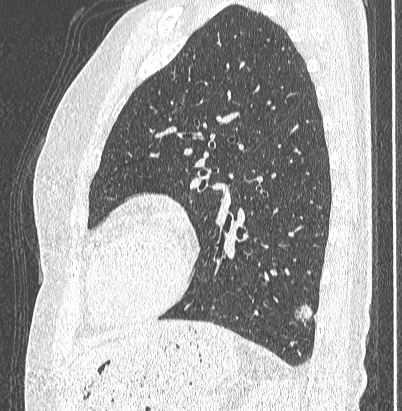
Chest CT, sagittal reformat through the left lung, lung window settings.
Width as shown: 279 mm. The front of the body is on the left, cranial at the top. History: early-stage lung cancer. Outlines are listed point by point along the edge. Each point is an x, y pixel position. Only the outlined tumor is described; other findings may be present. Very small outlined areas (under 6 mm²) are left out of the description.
This plane shows a nodule within the lower left lung, with aerated lung around it, posteriorly, about 17 by 12 mm. Its edge follows 304,301 307,301 312,309 309,324 301,324 299,320 296,318 297,307 301,306. This is the known early-stage lung cancer.